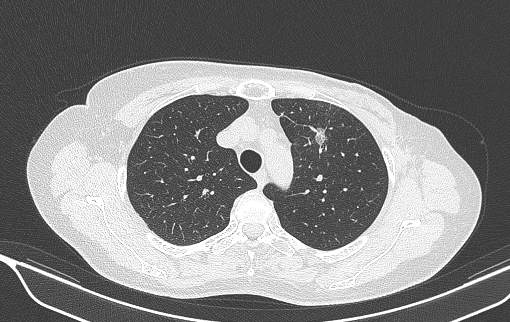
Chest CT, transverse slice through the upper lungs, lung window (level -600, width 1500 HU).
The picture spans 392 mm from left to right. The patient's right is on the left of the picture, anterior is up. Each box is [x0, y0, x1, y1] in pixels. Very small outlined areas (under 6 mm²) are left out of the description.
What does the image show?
Nodule within the upper left lung, with aerated lung around it, toward the front, about 17 x 11 mm in this plane. Suspicious for primary lung cancer.
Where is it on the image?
Its bounding box is [314, 128, 327, 149].